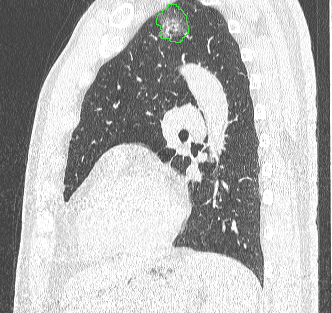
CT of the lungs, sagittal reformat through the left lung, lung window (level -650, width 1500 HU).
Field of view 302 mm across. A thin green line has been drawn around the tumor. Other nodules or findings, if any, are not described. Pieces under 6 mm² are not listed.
On this image: Nodule within the upper left lung, with aerated lung around it, about 35 x 28 mm in this plane.
Conclusion: Primary lung cancer should be considered.